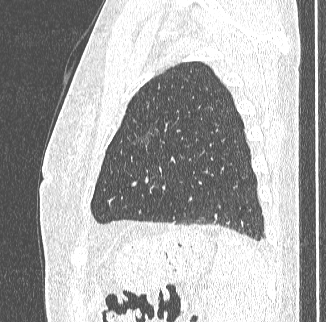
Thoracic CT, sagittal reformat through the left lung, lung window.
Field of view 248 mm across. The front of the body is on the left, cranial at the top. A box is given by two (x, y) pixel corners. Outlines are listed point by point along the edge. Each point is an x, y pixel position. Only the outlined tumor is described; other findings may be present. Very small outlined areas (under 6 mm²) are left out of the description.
FINDINGS: The outlined tumor is cut in two separate parts on this plane. The tumor lies in the mid left lung, surrounded by aerated lung. Part 1 measures about 19 by 12 mm. Part 2 measures about 5 by 3 mm. Part 1. Its edge follows (150, 125) (154, 126) (154, 131) (151, 133) (152, 139) (148, 140) (144, 146) (141, 144) (139, 145) (139, 141) (137, 139) (138, 134) (146, 134) (148, 132). Part 2. Position: (156, 125)-(159, 131).
Summary: Concerning for primary lung cancer.